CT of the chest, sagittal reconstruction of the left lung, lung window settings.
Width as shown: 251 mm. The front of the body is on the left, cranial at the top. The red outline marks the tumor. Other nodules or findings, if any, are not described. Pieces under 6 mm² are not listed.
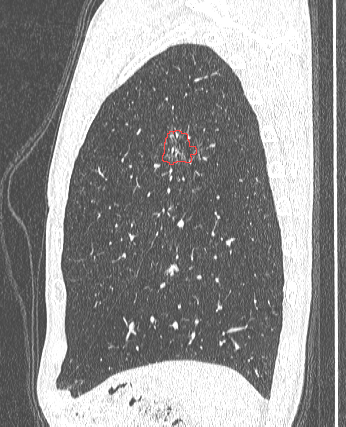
Findings: This plane shows a nodule in the mid left lung, surrounded by aerated lung, about 26 x 24 mm.
Conclusion: Suspicious for primary lung cancer.